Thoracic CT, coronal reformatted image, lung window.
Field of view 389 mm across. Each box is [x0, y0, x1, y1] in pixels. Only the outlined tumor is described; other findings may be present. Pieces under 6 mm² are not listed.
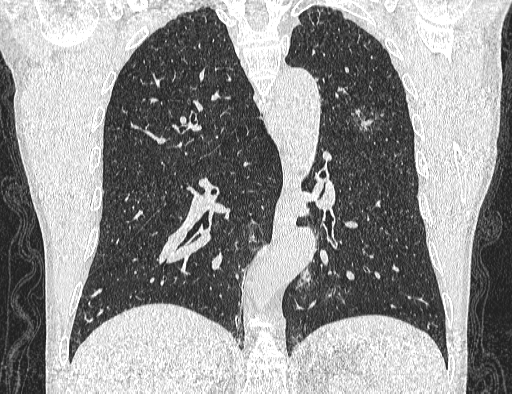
Description: A lesion is seen in the left lung, surrounded by aerated lung; it measures about 2.6 x 2.4 cm here. Location on the image: [352, 107, 384, 135].
Conclusion: Concerning for primary lung cancer.